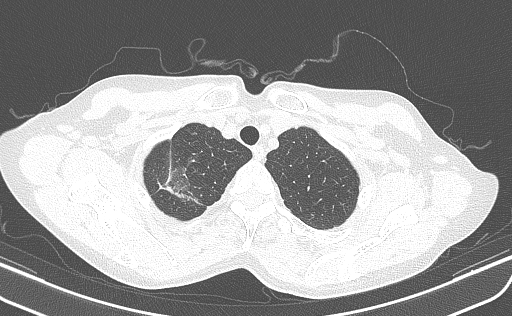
CT of the chest, 6 axial slices from top to bottom, lung window.
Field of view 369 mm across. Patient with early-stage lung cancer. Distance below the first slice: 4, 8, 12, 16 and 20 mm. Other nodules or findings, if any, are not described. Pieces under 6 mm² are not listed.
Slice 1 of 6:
This slice shows a lesion within the upper right lung, with aerated lung around it, about 23 by 15 mm. This slice lies near the upper end of the tumor.
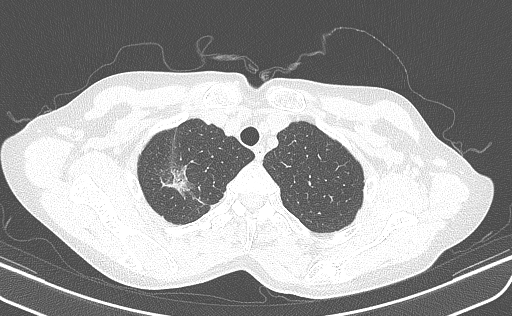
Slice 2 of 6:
It measures about 24 by 23 mm on this slice.
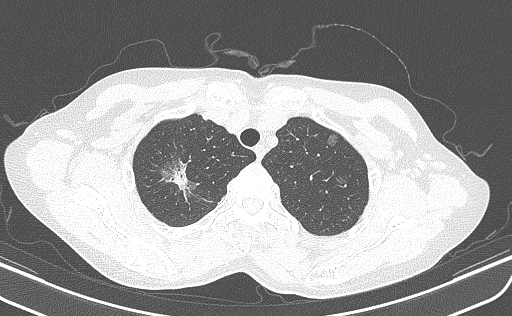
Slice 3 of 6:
It measures about 3.1 x 2.3 cm on this slice.
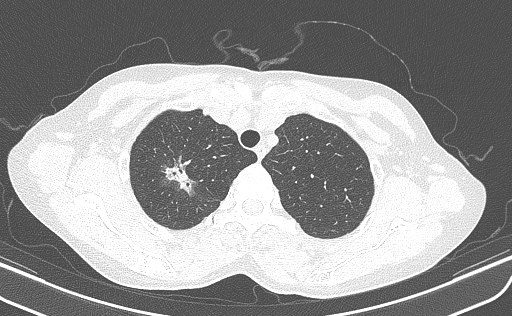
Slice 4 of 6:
It measures about 28 by 20 mm on this slice.
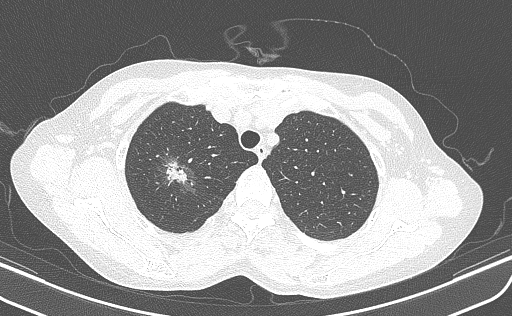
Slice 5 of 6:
It measures about 26 by 16 mm on this slice.
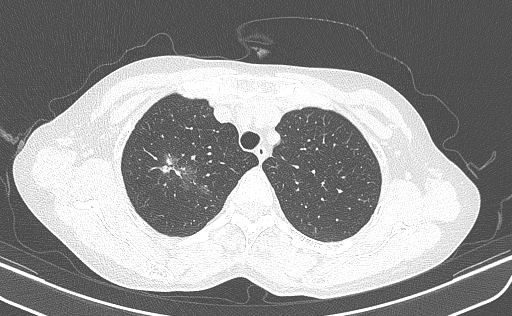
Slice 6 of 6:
It measures about 29 by 20 mm on this slice.
IMPRESSION: The mass measures 31 x 23 mm at its widest and spans 26 mm craniocaudally. In keeping with the known early-stage lung cancer.